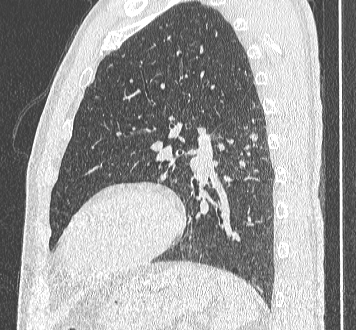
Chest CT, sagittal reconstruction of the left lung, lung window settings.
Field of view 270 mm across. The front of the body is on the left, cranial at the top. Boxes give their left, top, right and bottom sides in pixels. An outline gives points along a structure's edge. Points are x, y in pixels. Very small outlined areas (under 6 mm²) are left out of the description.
Description: The outlined tumor is cut in two separate parts on this plane. The tumor lies within the mid left lung, with aerated lung around it, posteriorly. Part 1 measures about 7 by 4 mm. Part 2 measures about 5 x 4 mm. This plane passes near the tumor's edge. Part 1. Its edge follows (252, 132) (254, 133) (256, 137) (255, 140) (253, 137) (251, 137). Part 2. It lies within left=246, top=145, right=250, bottom=150.